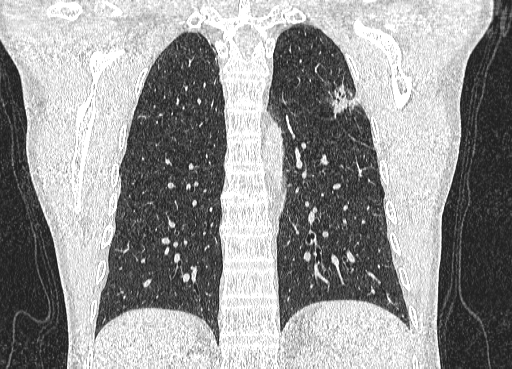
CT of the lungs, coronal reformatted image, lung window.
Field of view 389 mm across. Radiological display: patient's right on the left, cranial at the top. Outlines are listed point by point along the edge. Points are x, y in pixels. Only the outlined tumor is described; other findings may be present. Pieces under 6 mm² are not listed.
{"findings": "There is a nodule in the left lung, measuring about 26 x 24 mm on this plane.", "position": "Its edge follows (336, 87) (353, 87) (353, 95) (355, 102) (357, 103) (357, 108) (353, 108) (351, 112) (348, 112) (346, 115) (343, 115) (341, 112) (332, 112) (331, 107) (329, 106) (331, 92) (334, 91).", "impression": "Suspicious for primary lung cancer."}